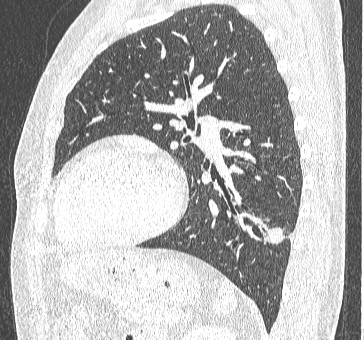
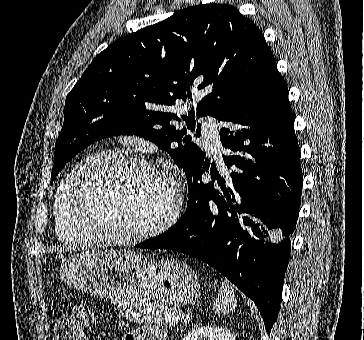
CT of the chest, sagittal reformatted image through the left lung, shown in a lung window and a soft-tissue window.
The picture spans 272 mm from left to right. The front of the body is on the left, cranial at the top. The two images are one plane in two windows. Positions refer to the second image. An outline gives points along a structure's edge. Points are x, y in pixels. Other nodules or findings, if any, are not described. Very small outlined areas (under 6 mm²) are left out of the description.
- Findings: This plane shows a lesion in the lower left lung, surrounded by aerated lung, toward the back, about 30 by 19 mm.
- Position: Its edge follows (254, 217) (258, 218) (264, 217) (270, 226) (273, 223) (277, 223) (279, 226) (282, 226) (283, 234) (282, 244) (276, 246) (266, 244) (265, 239) (260, 230) (260, 227) (253, 225).
- Impression: Concerning for primary lung cancer.